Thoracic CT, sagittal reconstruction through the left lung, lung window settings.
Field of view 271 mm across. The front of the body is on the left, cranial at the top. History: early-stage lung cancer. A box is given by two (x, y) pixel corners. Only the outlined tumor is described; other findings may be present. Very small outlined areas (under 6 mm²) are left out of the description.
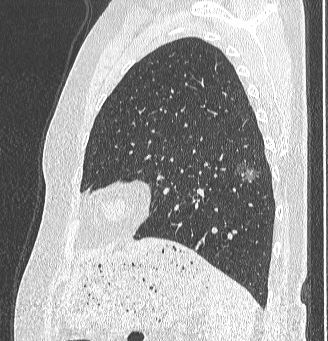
This plane shows a nodule in the left lung, surrounded by aerated lung, toward the back, about 21 by 19 mm. Location on the image: (233, 160)-(255, 182). In keeping with the known early-stage lung cancer.